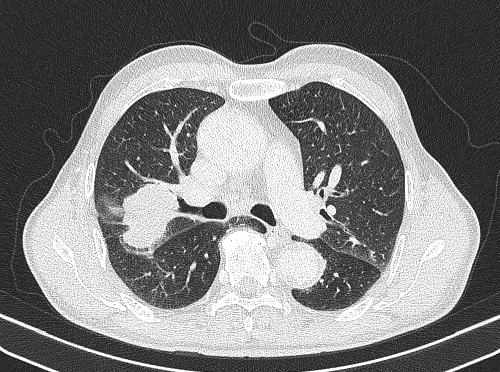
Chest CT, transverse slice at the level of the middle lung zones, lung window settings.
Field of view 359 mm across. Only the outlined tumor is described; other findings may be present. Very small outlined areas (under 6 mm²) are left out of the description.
A solid mass is seen within the mid right lung; it measures about 51 x 40 mm here. Primary lung cancer should be considered.